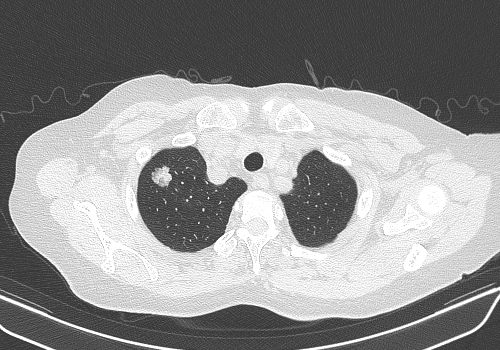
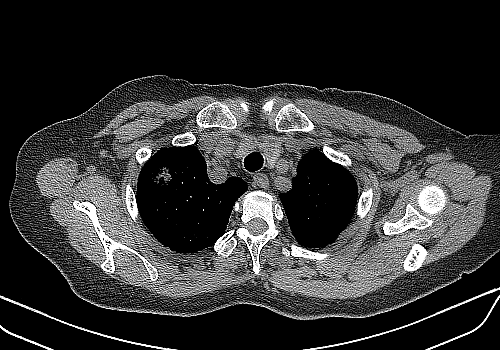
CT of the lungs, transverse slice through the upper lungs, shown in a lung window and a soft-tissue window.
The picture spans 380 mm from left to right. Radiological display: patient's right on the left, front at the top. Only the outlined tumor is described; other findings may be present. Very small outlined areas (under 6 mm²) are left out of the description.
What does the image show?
A solid nodule is seen within the upper right lung, with aerated lung around it; it measures about 1.8 x 1.6 cm here. Primary lung cancer should be considered.